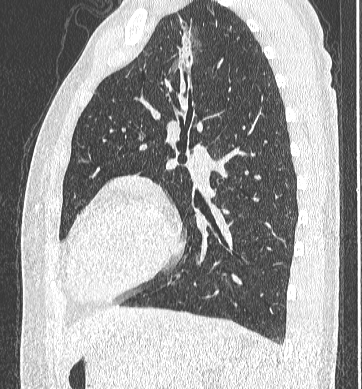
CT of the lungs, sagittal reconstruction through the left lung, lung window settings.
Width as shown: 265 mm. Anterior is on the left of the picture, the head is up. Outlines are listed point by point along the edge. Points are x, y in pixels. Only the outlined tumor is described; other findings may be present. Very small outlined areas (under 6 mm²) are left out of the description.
{"findings": "There is a mass within the upper left lung, with aerated lung around it, measuring about 38 x 24 mm on this plane.", "position": "Its outline runs through 183,20 186,20 189,26 193,27 194,33 202,42 200,54 191,63 190,69 187,71 183,66 179,69 173,69 172,67 178,55 176,45 180,46 182,44 183,29 181,23.", "impression": "Concerning for primary lung cancer."}